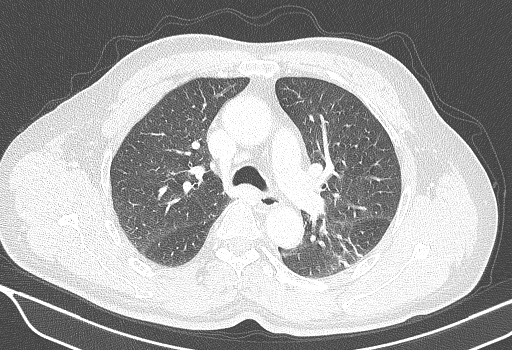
CT of the lungs, axial slice through the mid lungs, lung window settings.
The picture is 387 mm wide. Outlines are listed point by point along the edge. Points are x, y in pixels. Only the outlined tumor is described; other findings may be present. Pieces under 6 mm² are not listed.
{"findings": "The outlined tumor is cut in three separate parts on this slice. The tumor lies in the mid left lung, posteriorly. Part 1 measures about 11 x 6 mm. Part 2 measures about 7 by 4 mm. Part 3 measures about 5 by 4 mm. This slice lies near the lower end of the tumor.", "position": "Part 1. Outline: 342,242 346,244 346,253 344,255 340,253 340,244. Part 2. Its outline runs through 355,247 357,248 358,254 356,254 353,251 353,248. Part 3. Its edge follows 322,242 324,242 324,247 322,247."}